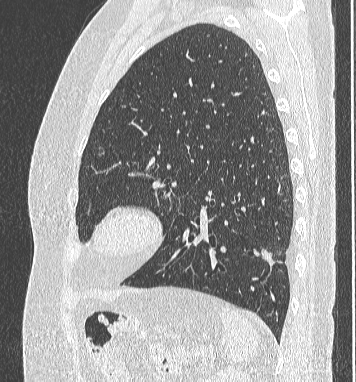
CT of the chest, sagittal reconstruction through the left lung, lung window settings.
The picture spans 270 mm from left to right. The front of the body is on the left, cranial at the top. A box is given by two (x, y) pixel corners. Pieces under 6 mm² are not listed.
Findings: The outlined tumor is cut in two separate parts on this plane. The tumor lies in the lower left lung, surrounded by aerated lung, toward the back. Part 1 measures about 1.5 x 1.0 cm. Part 2 measures about 5 x 3 mm. Part 1. It lies within (263, 253)-(281, 264). Part 2. Its bounding box is (256, 253)-(261, 256).
IMPRESSION: Concerning for primary lung cancer.